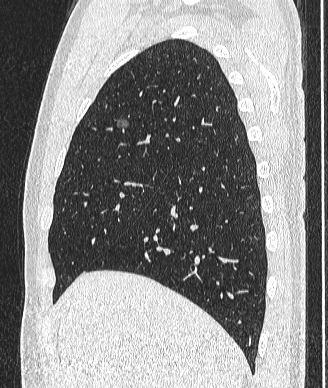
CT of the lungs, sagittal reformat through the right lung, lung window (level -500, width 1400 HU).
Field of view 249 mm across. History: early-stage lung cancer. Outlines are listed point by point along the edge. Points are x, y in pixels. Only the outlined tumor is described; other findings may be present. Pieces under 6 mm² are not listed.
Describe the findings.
This plane shows a nodule within the right lung, with aerated lung around it, toward the front, about 10 by 8 mm. In keeping with the known early-stage lung cancer.
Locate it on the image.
Its edge follows 120,117 125,117 127,120 127,123 124,125 124,127 118,127 117,125 117,122.